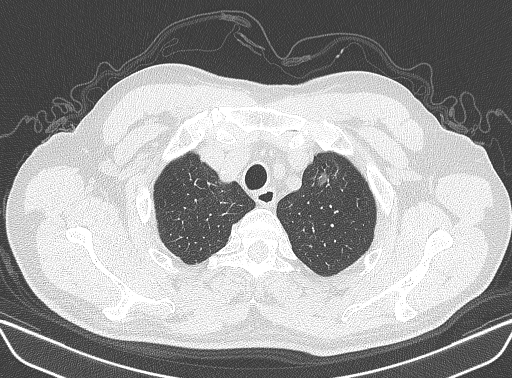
CT of the lungs, axial slice, lung window.
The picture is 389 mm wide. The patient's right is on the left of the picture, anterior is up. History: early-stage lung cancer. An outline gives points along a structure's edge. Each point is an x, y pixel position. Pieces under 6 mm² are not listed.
Description: A nodule is seen in the upper left lung, surrounded by aerated lung, toward the front; it measures about 21 x 12 mm here. Outline: 337,167 338,168 337,171 339,175 335,177 332,181 329,181 328,183 324,184 323,186 321,187 318,186 317,178 320,173 322,172 324,173 327,171 334,172 337,170 336,169.
IMPRESSION: This is the known early-stage lung cancer.